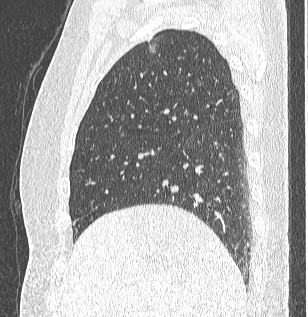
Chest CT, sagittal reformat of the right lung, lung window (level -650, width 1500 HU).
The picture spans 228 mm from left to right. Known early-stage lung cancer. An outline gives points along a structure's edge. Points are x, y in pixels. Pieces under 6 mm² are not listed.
Description: Lesion within the upper right lung, with aerated lung around it, about 9 by 7 mm in this plane. Only the margin of the tumor lies in this plane. Outline: (154, 42) (156, 43) (156, 50) (152, 53) (149, 50) (148, 46) (150, 43).